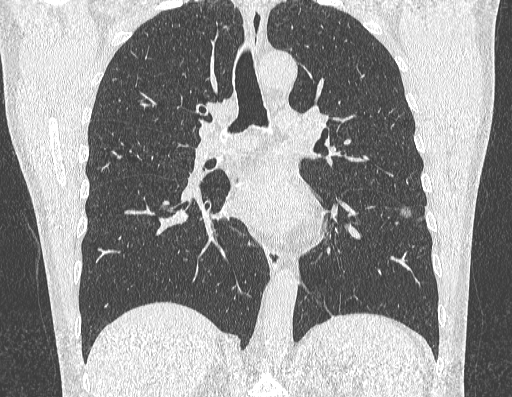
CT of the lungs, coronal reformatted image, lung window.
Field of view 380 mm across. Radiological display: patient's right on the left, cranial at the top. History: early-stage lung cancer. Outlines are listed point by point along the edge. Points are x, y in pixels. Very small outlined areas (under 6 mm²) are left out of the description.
Nodule in the left lung, surrounded by aerated lung, about 1.2 x 1.1 cm in this plane. Its outline runs through 404,206 412,207 412,216 410,219 408,217 404,217 402,219 400,216 399,212 401,211 401,209 404,208. This is the known early-stage lung cancer.